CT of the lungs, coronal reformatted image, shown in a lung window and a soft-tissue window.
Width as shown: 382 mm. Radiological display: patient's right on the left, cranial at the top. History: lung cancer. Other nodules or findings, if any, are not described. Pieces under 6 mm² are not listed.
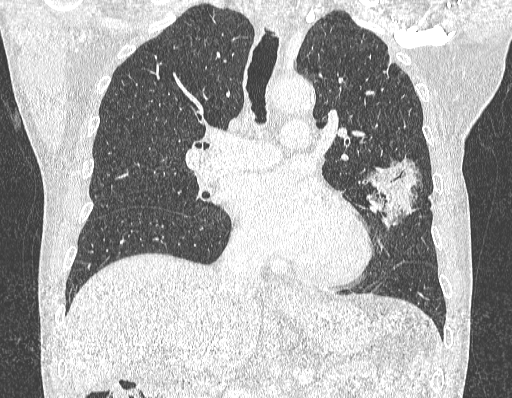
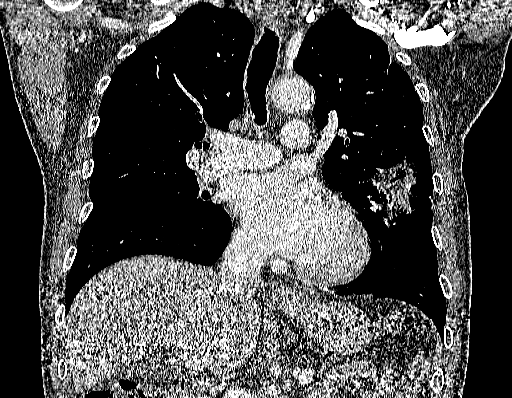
This plane shows a mass in the left lung, surrounded by aerated lung, about 5.4 x 4.5 cm. In keeping with the known lung cancer.